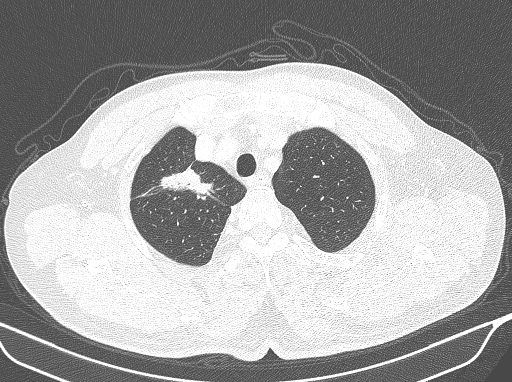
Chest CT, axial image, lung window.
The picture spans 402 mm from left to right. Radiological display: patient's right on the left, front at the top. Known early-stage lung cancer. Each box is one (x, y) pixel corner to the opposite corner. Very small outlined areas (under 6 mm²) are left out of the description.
On this image: A solid mass is seen in the upper right lung, surrounded by aerated lung; it measures about 41 x 20 mm here. It lies within (161, 170) to (212, 195).
Summary: This is the known early-stage lung cancer.